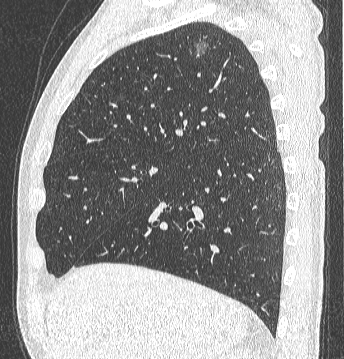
CT of the lungs, sagittal reconstruction through the right lung, lung window (level -600, width 1500 HU).
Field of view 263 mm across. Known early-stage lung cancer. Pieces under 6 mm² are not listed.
On this image: This plane shows a nodule within the upper right lung, with aerated lung around it, about 16 x 13 mm.
Impression: This is the known early-stage lung cancer.